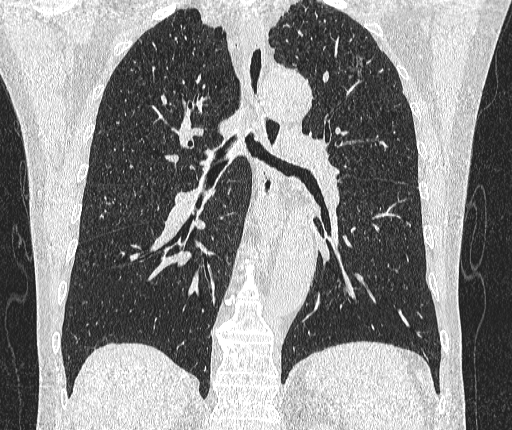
Thoracic CT, coronal reconstruction, lung window settings.
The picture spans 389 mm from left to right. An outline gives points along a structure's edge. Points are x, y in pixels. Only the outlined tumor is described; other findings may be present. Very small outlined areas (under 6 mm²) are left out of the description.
Findings: Nodule in the upper left lung, surrounded by aerated lung, about 21 x 13 mm in this plane. Its outline runs through 357,53 361,55 362,60 365,62 365,65 360,67 362,74 359,77 350,78 350,73 347,70 347,67 348,64 352,62 352,59.
Conclusion: Primary lung cancer should be considered.